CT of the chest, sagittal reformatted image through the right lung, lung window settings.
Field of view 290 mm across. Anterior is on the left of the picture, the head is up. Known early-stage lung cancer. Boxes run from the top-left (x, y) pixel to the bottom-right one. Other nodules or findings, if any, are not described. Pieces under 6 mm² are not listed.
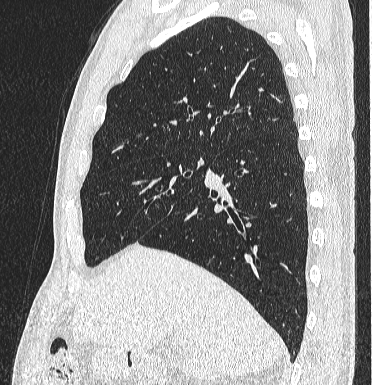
Description: Nodule within the right lung, with aerated lung around it, about 10 x 9 mm in this plane. It lies within (161, 122) to (172, 131).
Impression: In keeping with the known early-stage lung cancer.